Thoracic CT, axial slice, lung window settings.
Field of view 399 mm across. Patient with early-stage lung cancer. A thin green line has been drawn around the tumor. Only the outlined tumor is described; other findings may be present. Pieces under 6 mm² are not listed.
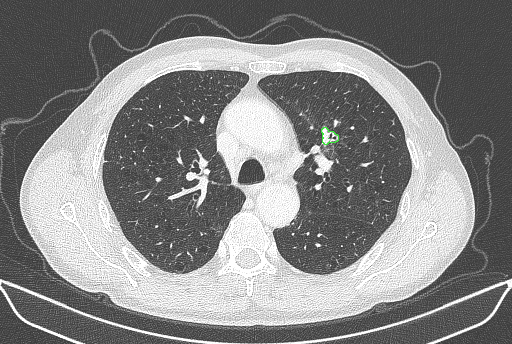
FINDINGS: This slice shows a nodule within the left lung, with aerated lung around it, about 14 by 11 mm. The tumor is larger on the slices above.